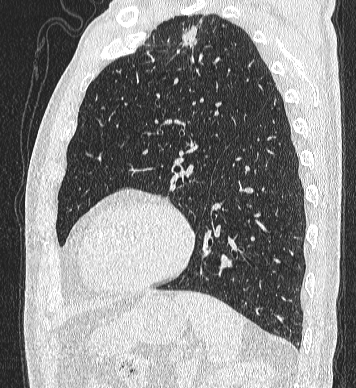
Thoracic CT, sagittal reconstruction of the left lung, lung window settings.
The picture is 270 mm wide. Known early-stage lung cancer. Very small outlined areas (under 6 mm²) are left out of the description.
{"findings": "There is a solid nodule within the upper left lung, with aerated lung around it, measuring about 22 by 13 mm on this plane.", "impression": "This is the known early-stage lung cancer."}